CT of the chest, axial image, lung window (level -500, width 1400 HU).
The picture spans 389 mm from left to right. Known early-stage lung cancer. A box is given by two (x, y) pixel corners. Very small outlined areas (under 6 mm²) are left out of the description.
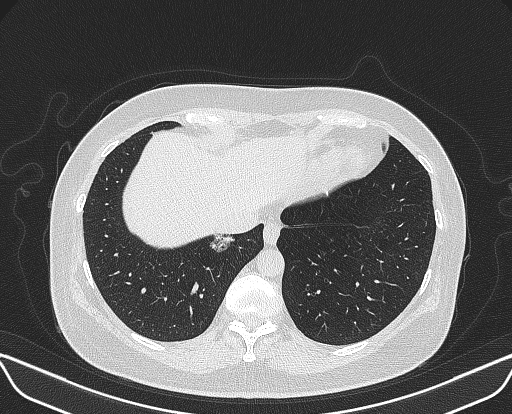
Description: A nodule is seen within the lower right lung; it measures about 1.9 x 1.5 cm here. Location on the image: (210, 234)-(234, 253).
Conclusion: In keeping with the known early-stage lung cancer.